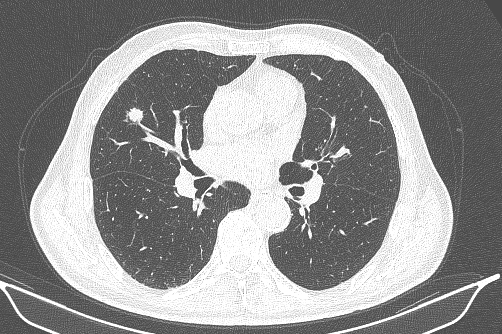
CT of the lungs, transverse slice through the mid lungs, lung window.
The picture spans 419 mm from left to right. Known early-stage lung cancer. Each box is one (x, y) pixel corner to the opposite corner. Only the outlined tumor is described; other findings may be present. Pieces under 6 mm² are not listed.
- Findings: A solid nodule is seen in the mid right lung, surrounded by aerated lung, toward the front; it measures about 17 x 13 mm here.
- Position: It lies within (128, 107) to (142, 125).
- Impression: In keeping with the known early-stage lung cancer.